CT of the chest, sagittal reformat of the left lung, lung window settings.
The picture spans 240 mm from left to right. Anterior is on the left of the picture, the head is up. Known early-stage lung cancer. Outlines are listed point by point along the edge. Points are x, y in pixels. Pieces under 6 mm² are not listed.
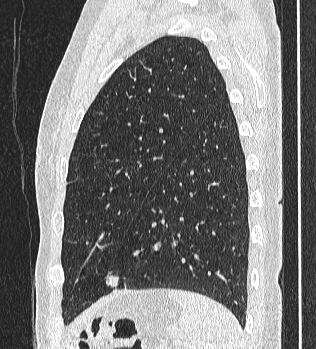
{"findings": "There is a solid nodule within the lower left lung, with aerated lung around it, toward the front, measuring about 12 by 9 mm on this plane.", "position": "111,274 116,275 118,279 118,283 114,289 111,286 110,287 108,286 109,281 108,277.", "impression": "This is the known early-stage lung cancer."}